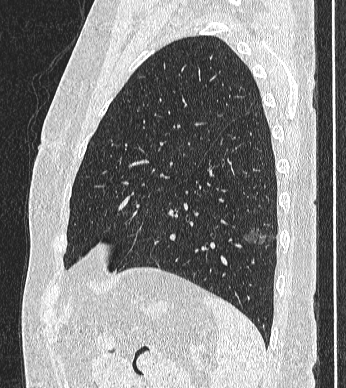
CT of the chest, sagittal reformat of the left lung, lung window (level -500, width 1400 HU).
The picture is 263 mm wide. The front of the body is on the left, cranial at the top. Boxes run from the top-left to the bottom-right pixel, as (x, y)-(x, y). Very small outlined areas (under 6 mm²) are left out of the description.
Description: A nodule is seen within the lower left lung, with aerated lung around it, toward the back; it measures about 19 by 16 mm here. Position: (244, 228)-(267, 244).
Summary: Suspicious for primary lung cancer.